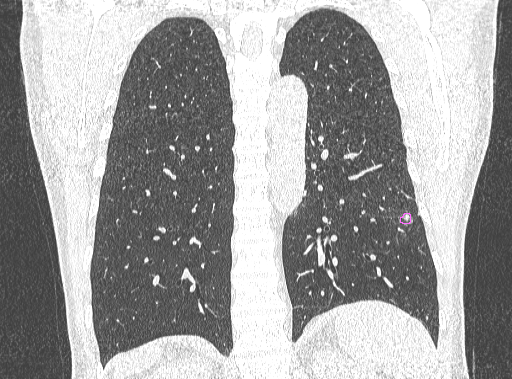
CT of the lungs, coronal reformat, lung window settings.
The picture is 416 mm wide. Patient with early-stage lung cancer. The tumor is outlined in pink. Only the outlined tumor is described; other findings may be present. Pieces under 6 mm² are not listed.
Nodule within the left lung, with aerated lung around it, about 9 x 8 mm in this plane. This plane passes near the tumor's edge.